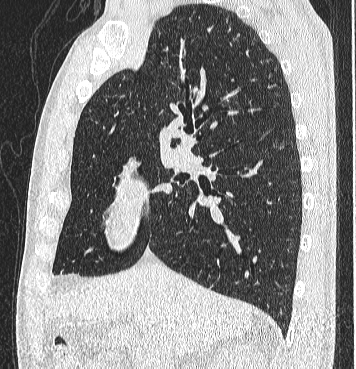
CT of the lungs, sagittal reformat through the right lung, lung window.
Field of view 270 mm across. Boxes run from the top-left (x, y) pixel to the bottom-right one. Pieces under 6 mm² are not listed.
- Findings: This plane shows a nodule within the upper right lung, with aerated lung around it, about 1.3 x 1.1 cm. Only the margin of the tumor lies in this plane.
- Position: It lies within (172, 67) to (184, 82).